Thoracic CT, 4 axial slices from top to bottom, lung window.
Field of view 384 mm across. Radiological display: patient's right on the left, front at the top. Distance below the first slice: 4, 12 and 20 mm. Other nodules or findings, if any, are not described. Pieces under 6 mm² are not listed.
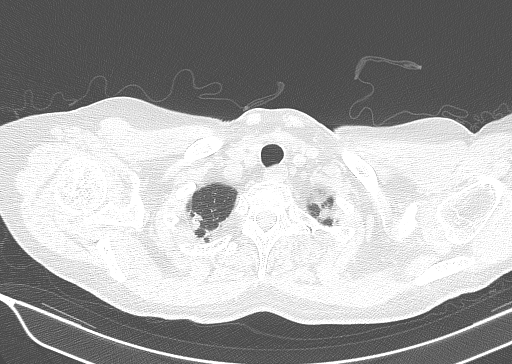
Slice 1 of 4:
This slice shows a lesion within the upper right lung, about 18 x 12 mm. This slice lies near the upper end of the tumor.
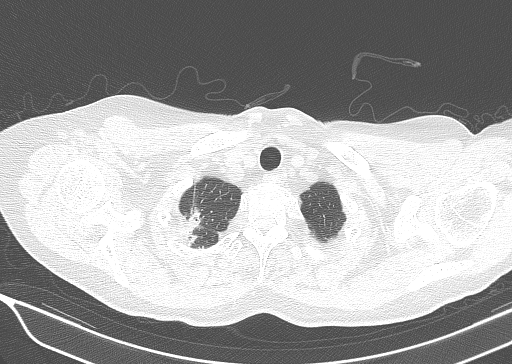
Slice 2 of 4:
At this level it is about 2.8 x 1.8 cm.
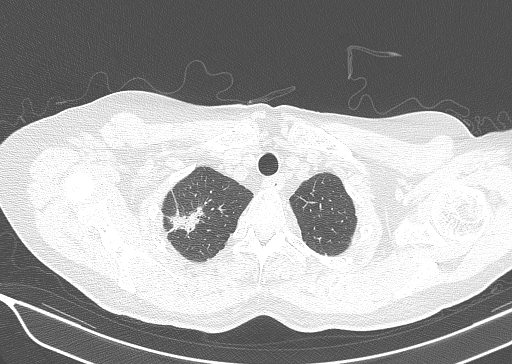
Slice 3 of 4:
There is a mass within the upper right lung, with aerated lung around it, measuring about 31 by 24 mm on this slice.
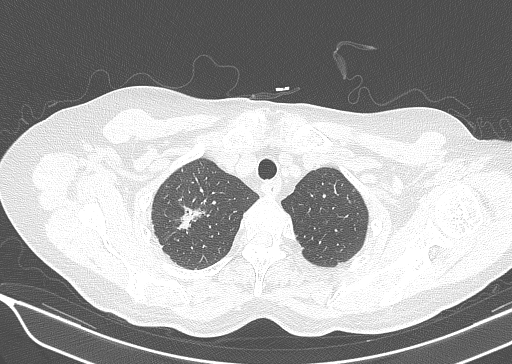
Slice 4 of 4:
At this level it is about 2.4 x 1.7 cm.
Impression: Mass measuring 31 x 24 mm on its widest slice and 33 mm from top to bottom, volume about 8.7 mL. Suspicious for primary lung cancer.